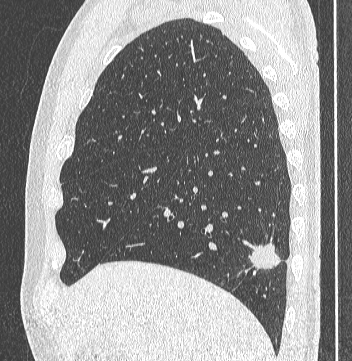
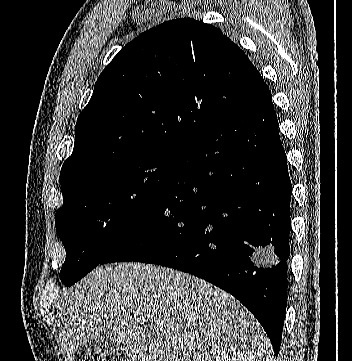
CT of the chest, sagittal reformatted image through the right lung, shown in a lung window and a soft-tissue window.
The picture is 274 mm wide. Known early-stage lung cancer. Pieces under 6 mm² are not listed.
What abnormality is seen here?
This plane shows a solid nodule within the lower right lung, with aerated lung around it, toward the back, about 2.6 x 2.3 cm. This is the known early-stage lung cancer.